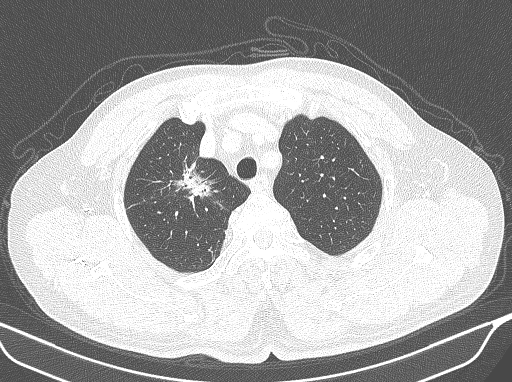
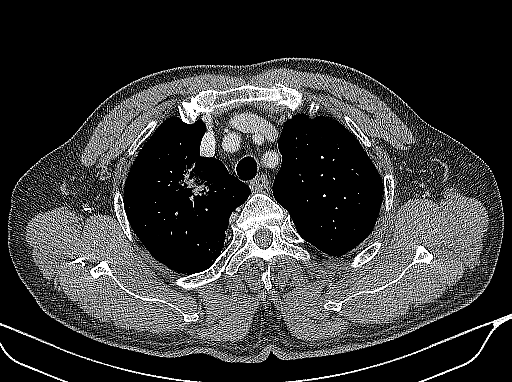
Thoracic CT, transverse slice at the level of the upper lung zones, lung window, then mediastinal window.
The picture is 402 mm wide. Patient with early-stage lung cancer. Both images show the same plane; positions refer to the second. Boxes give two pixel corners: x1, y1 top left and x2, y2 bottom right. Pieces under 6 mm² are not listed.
- Findings: A solid mass is seen within the upper right lung, with aerated lung around it; it measures about 3.5 x 2.3 cm here.
- Position: It lies within x1=170 y1=166 x2=212 y2=197.
- Impression: In keeping with the known early-stage lung cancer.